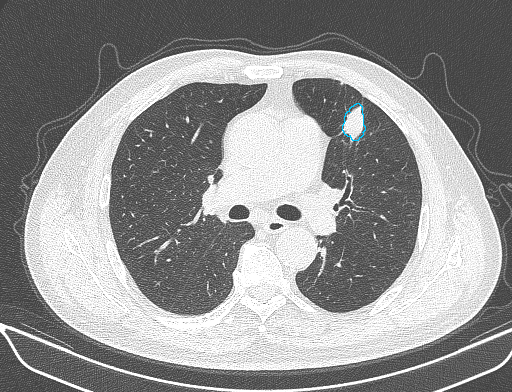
CT of the lungs, axial slice at the level of the middle lung zones, lung window (level -650, width 1500 HU).
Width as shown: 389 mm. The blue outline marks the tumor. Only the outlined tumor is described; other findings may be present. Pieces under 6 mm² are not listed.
Findings: This slice shows a solid nodule in the mid left lung, surrounded by aerated lung, anteriorly, about 28 x 17 mm.
Conclusion: Suspicious for primary lung cancer.